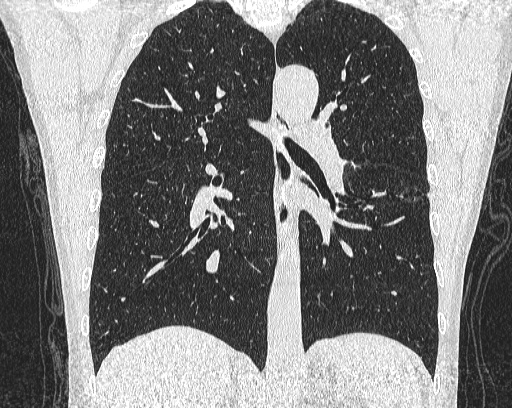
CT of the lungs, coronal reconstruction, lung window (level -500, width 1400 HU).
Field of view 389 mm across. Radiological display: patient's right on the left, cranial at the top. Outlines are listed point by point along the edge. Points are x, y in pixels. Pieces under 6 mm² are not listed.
- Findings: There is a ground-glass nodule in the mid left lung, measuring about 1.9 x 1.6 cm on this plane.
- Position: Its edge follows 417,188 426,188 426,203 417,204 411,202 410,200 407,200 406,190 416,190.
- Impression: Concerning for primary lung cancer.